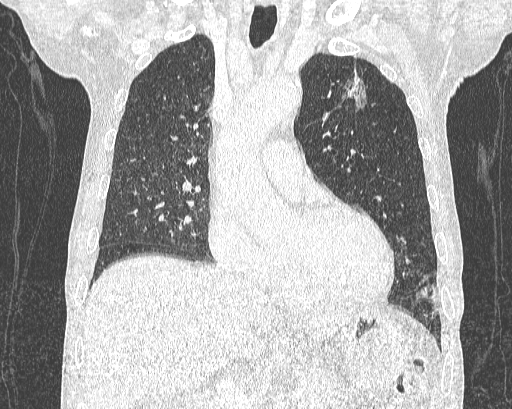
Chest CT, coronal reformatted image, lung window.
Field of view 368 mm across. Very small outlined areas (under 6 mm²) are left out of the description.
FINDINGS: This plane shows a nodule in the left lung, surrounded by aerated lung, about 25 by 19 mm.
Conclusion: Concerning for primary lung cancer.